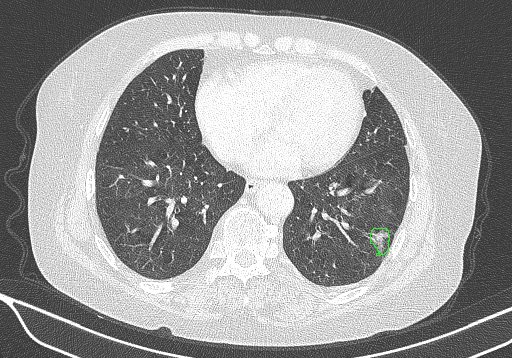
Thoracic CT, axial slice at the level of the lower lung zones, lung window settings.
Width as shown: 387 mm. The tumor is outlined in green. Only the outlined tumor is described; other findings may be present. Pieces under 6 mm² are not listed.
Findings: This slice shows a nodule within the lower left lung, toward the back, about 2.1 x 1.6 cm.
Summary: Primary lung cancer should be considered.